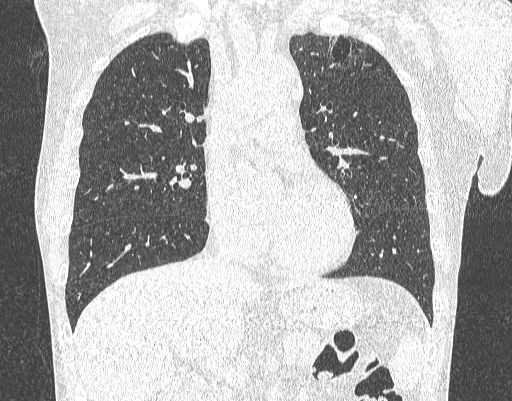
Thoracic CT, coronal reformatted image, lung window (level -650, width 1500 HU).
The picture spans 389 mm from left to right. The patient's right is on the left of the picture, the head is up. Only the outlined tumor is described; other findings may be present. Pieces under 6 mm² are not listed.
On this image: There is a mass in the upper left lung, measuring about 3.4 x 3.2 cm on this plane.
Conclusion: Suspicious for primary lung cancer.